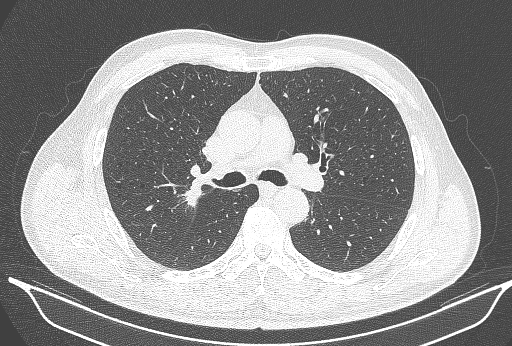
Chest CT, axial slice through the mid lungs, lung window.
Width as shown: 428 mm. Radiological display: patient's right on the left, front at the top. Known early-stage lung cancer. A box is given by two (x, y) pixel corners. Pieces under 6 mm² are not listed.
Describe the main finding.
This slice shows a solid nodule in the mid right lung, surrounded by aerated lung, about 1.7 x 1.5 cm. In keeping with the known early-stage lung cancer.
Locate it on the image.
Its bounding box is (185, 188)-(203, 206).